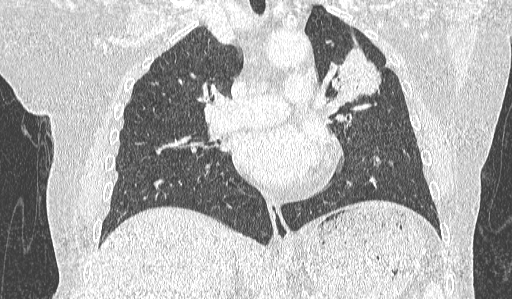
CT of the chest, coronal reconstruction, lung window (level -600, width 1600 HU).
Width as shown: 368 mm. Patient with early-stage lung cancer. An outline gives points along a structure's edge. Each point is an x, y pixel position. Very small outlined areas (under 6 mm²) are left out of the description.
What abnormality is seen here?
A solid mass is seen in the left lung; it measures about 43 x 34 mm here. In keeping with the known early-stage lung cancer.
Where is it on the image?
Its edge follows 353,49 364,51 370,64 377,65 381,72 381,87 371,96 363,96 360,92 353,101 347,101 340,105 338,103 338,99 340,98 338,89 340,87 339,81 342,75 339,68 345,62 345,54 347,51.